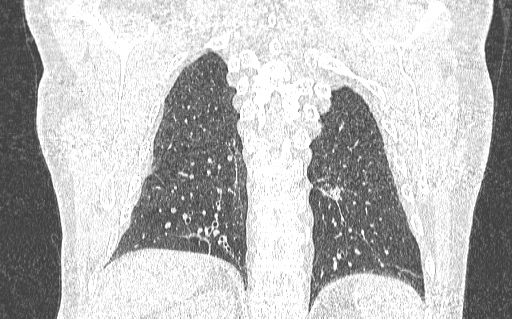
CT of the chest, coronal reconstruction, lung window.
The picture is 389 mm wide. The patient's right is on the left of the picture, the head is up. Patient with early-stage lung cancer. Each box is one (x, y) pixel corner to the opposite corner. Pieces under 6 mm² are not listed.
FINDINGS: This plane shows a nodule within the lower left lung, with aerated lung around it, about 14 x 12 mm. This plane passes near the tumor's edge. Location on the image: (324, 186) to (341, 199).